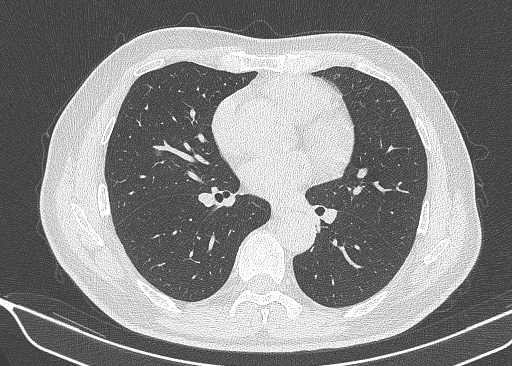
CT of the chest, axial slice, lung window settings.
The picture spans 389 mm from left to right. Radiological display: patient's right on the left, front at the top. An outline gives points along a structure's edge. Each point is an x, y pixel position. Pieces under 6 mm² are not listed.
{"findings": "A nodule is seen in the mid right lung, surrounded by aerated lung; it measures about 1.1 x 1.0 cm here.", "position": "156,143 163,145 163,148 165,151 161,155 153,153 154,149 153,145.", "impression": "Primary lung cancer should be considered."}